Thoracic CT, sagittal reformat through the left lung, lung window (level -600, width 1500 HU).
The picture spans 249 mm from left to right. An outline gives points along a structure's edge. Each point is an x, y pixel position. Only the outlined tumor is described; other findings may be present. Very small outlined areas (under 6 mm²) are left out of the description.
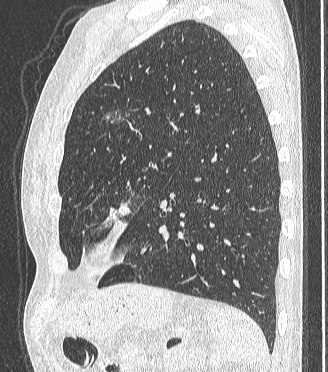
On this image: There is a nodule in the left lung, surrounded by aerated lung, anteriorly, measuring about 24 by 22 mm on this plane. Its edge follows (122, 105) (131, 112) (132, 123) (127, 123) (126, 125) (117, 125) (111, 131) (110, 125) (109, 124) (107, 125) (106, 122) (102, 119) (103, 113) (112, 111) (114, 107) (120, 108).
Conclusion: Primary lung cancer should be considered.